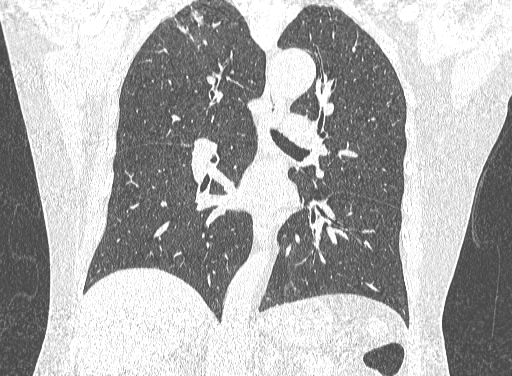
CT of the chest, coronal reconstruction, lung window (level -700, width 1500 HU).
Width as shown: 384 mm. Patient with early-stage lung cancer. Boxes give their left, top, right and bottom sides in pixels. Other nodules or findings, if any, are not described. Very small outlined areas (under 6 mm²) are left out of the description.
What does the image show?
Two separate areas of tumor are outlined on this plane. The tumor lies in the upper right lung, surrounded by aerated lung. Part 1 measures about 14 x 9 mm. Part 2 measures about 12 by 8 mm. Only the margin of the tumor lies in this plane.
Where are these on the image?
Part 1. It lies within left=189, top=9, right=202, bottom=24. Part 2. Location on the image: left=177, top=21, right=187, bottom=34.